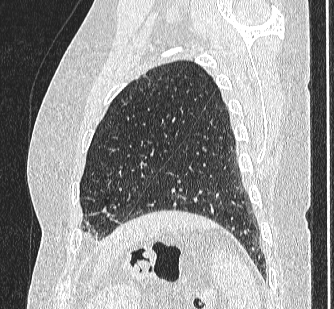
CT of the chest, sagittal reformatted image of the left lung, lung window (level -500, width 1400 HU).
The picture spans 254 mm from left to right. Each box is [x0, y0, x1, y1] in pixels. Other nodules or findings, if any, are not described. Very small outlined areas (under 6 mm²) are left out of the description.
{"findings": "A nodule is seen within the left lung, with aerated lung around it; it measures about 8 by 4 mm here. Only the margin of the tumor lies in this plane.", "position": "[147, 79, 151, 89]."}